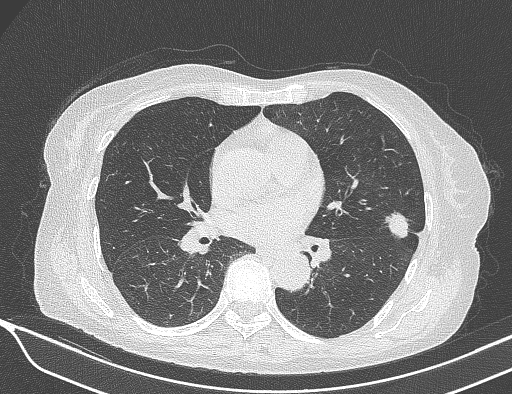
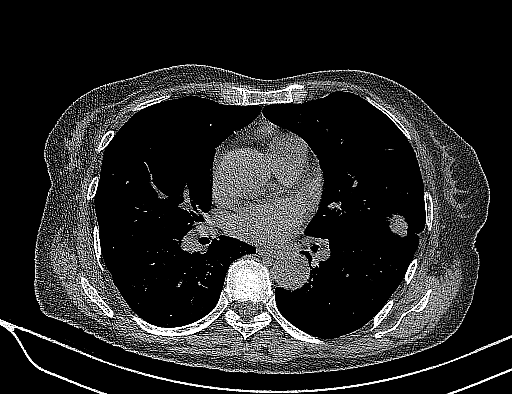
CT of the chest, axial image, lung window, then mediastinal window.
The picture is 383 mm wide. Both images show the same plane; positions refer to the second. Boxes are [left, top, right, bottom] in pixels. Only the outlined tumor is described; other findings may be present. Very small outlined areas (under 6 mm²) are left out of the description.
Findings: There is a solid nodule in the mid left lung, surrounded by aerated lung, measuring about 23 x 16 mm on this slice. It lies within [387, 213, 409, 238].
Summary: Primary lung cancer should be considered.